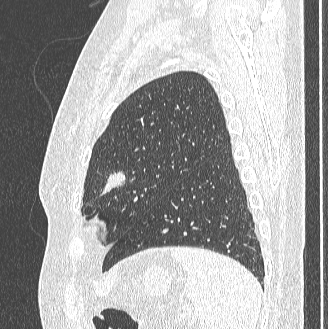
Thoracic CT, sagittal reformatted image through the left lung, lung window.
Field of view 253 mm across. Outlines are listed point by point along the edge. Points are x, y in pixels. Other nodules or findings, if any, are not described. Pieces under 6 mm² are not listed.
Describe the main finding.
This plane shows a solid nodule in the left lung, surrounded by aerated lung, toward the front, about 2.3 x 1.6 cm. Primary lung cancer should be considered.
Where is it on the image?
Its edge follows 117,170 123,170 125,172 124,186 116,187 113,190 104,191 104,188 106,186 106,183 111,171.